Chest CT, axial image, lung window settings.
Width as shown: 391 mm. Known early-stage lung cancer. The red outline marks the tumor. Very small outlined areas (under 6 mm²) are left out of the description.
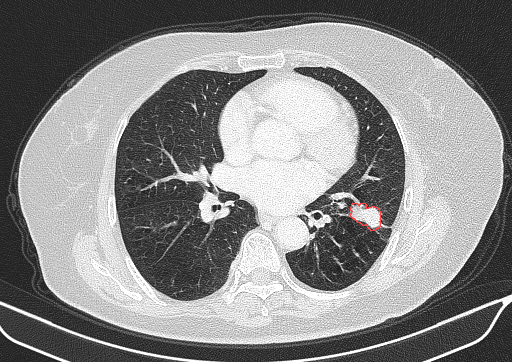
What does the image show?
This slice shows a solid nodule in the left lung, surrounded by aerated lung, about 2.6 x 1.7 cm. This is the known early-stage lung cancer.